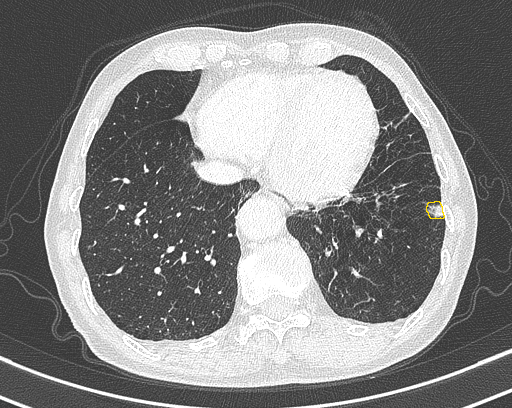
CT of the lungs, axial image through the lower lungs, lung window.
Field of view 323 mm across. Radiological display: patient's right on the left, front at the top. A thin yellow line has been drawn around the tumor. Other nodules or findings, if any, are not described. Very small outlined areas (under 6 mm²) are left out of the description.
A nodule is seen in the lower left lung; it measures about 13 by 11 mm here. Concerning for primary lung cancer.